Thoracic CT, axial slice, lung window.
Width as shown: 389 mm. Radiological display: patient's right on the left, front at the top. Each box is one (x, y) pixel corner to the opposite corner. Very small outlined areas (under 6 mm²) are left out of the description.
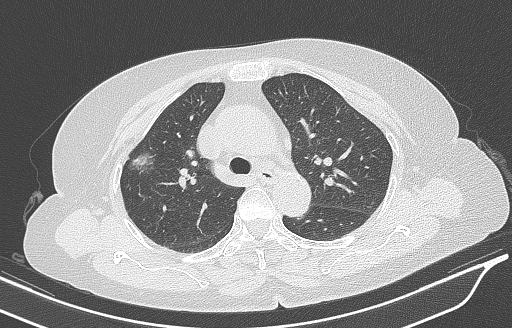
Nodule in the right lung, surrounded by aerated lung, about 2.1 x 1.7 cm in this plane. Position: (128, 153) to (153, 172). Primary lung cancer should be considered.